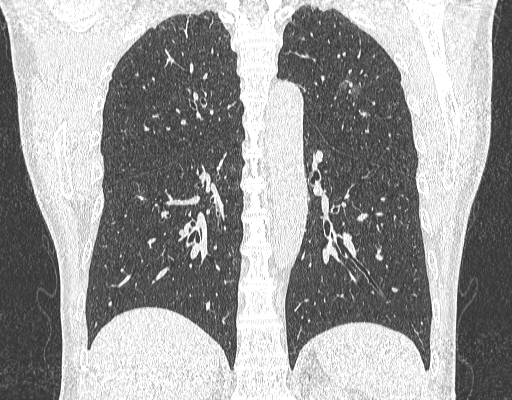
Chest CT, coronal reformat, lung window settings.
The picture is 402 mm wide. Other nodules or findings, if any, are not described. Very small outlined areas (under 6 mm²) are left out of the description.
Findings: There is a lesion within the upper left lung, with aerated lung around it, measuring about 1.9 x 1.6 cm on this plane. Only the margin of the tumor lies in this plane.